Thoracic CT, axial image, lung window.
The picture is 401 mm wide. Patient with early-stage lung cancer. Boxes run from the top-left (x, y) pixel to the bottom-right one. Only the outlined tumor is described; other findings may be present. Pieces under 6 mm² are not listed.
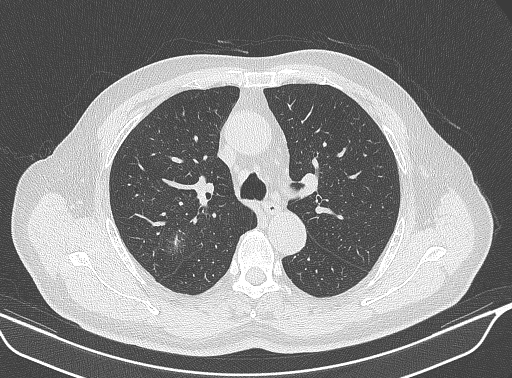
On this image: There is a nodule in the right lung, surrounded by aerated lung, posteriorly, measuring about 2.1 x 1.7 cm on this slice. It lies within (166, 232) to (185, 256).
Conclusion: In keeping with the known early-stage lung cancer.